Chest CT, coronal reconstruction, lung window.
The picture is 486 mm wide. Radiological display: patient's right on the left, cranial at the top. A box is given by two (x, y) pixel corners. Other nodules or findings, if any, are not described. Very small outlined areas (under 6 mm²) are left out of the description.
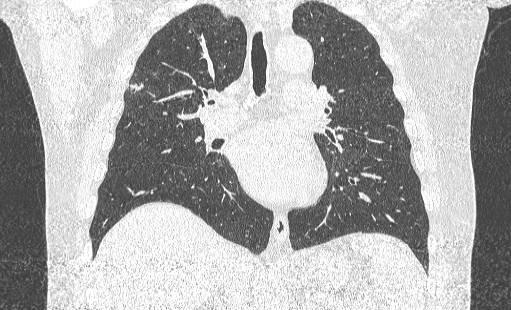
This plane shows a solid nodule in the right lung, surrounded by aerated lung, about 1.6 x 1.3 cm. Location on the image: (129, 81)-(144, 93). Concerning for primary lung cancer.